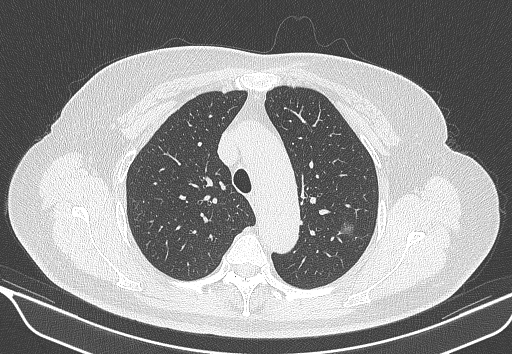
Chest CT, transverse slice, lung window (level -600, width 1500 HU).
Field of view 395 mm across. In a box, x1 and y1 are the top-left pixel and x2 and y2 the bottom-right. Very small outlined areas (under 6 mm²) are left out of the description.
On this image: Nodule in the upper left lung, surrounded by aerated lung, posteriorly, about 1.7 x 1.3 cm in this plane. Position: x1=335 y1=222 x2=353 y2=239.
IMPRESSION: Concerning for primary lung cancer.